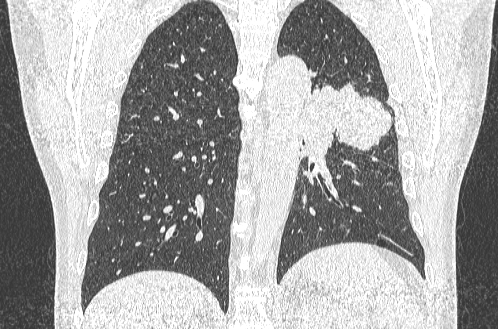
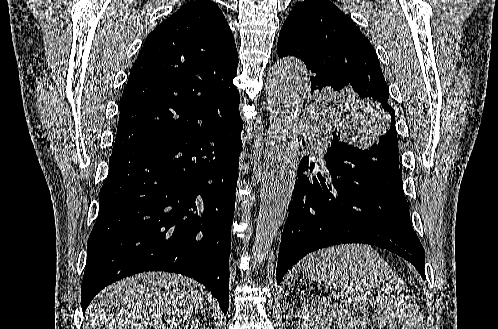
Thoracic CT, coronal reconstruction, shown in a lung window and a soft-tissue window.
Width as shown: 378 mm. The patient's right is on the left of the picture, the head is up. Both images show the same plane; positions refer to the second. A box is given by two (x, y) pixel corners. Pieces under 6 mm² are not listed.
There is a solid mass within the mid left lung, measuring about 67 by 61 mm on this plane. It has a median CT number of about 20 HU. Location on the image: (306, 87)-(390, 150). Suspicious for primary lung cancer.